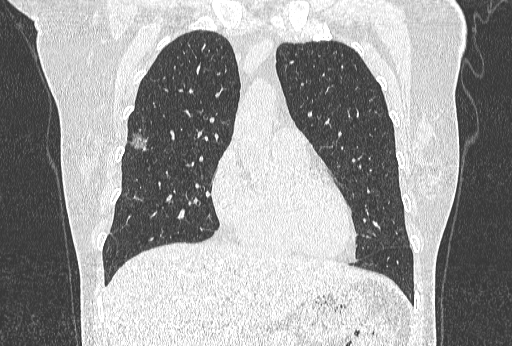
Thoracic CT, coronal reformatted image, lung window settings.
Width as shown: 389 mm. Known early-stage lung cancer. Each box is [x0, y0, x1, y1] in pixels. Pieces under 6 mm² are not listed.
- Findings: There is a nodule within the mid right lung, with aerated lung around it, measuring about 2.0 x 1.5 cm on this plane.
- Position: [130, 130, 148, 153].
- Impression: In keeping with the known early-stage lung cancer.